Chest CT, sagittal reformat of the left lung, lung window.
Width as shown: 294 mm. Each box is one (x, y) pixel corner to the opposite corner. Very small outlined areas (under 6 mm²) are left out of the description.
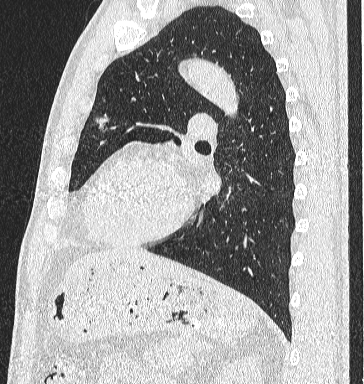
Nodule within the left lung, with aerated lung around it, anteriorly, about 1.4 x 1.2 cm in this plane. Position: (96, 117) to (108, 132). Primary lung cancer should be considered.